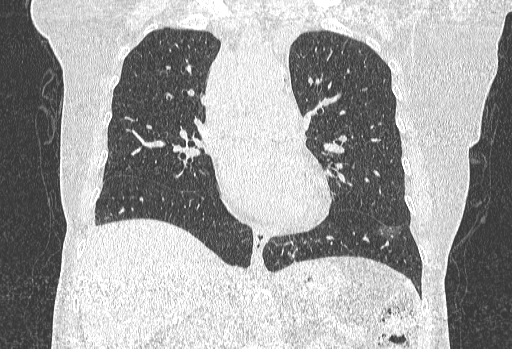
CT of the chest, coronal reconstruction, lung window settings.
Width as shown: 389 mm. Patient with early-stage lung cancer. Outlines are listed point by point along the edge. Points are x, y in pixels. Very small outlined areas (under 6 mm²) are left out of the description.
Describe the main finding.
A nodule is seen within the lower left lung, with aerated lung around it; it measures about 18 x 13 mm here. This is the known early-stage lung cancer.
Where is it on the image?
Its outline runs through 381,226 383,228 384,226 387,226 388,228 395,228 396,226 399,226 400,231 396,233 393,239 388,240 382,235 378,235 378,229.